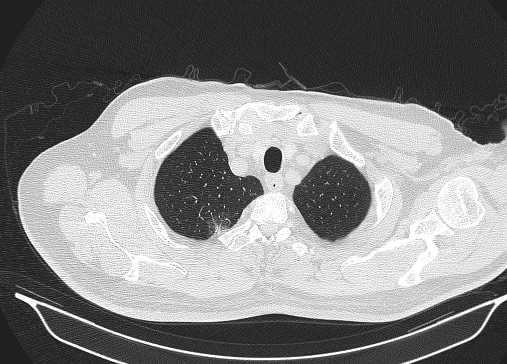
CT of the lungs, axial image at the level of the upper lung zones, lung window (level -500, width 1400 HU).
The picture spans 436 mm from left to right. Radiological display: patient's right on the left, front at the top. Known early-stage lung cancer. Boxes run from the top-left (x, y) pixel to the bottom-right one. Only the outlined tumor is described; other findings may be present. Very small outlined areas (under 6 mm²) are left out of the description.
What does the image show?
Nodule in the upper right lung, toward the back, about 22 x 19 mm in this plane. In keeping with the known early-stage lung cancer.
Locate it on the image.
Location on the image: (206, 215) to (229, 233).